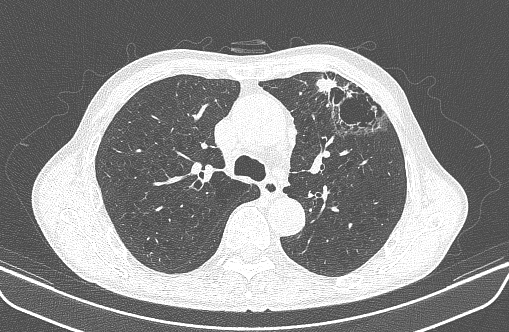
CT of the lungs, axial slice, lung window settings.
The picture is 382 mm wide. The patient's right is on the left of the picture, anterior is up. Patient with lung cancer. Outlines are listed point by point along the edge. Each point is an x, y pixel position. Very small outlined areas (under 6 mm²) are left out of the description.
This slice shows a mass within the left lung, toward the front, about 6.5 x 4.0 cm. Its outline runs through 324,76 339,77 355,84 369,97 370,100 377,104 385,112 390,121 389,127 380,135 372,135 369,138 362,140 341,138 337,134 334,124 329,116 330,112 327,109 327,106 330,103 319,93 316,87 317,81. In keeping with the known lung cancer.